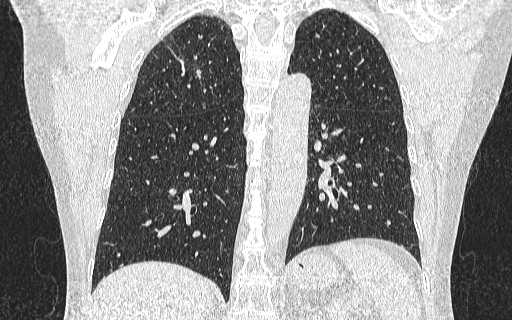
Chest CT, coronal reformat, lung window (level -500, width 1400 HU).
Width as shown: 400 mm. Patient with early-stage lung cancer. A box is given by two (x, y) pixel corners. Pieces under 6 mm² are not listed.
{"findings": "This plane shows a lesion within the upper right lung, with aerated lung around it, about 10 by 8 mm. Only the margin of the tumor lies in this plane.", "position": "Its bounding box is (178, 55)-(186, 67)."}